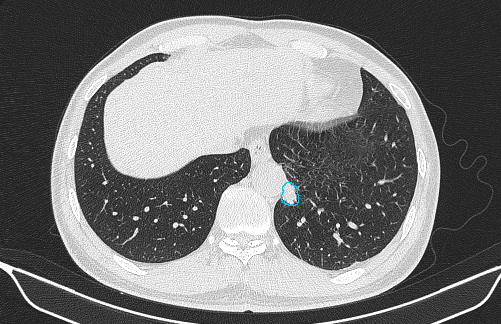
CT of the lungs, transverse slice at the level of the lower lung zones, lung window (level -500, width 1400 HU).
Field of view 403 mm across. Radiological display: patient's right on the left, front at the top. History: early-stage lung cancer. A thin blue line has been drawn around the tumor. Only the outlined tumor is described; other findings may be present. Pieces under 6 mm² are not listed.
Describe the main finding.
This slice shows a solid nodule within the lower left lung, about 1.9 x 1.4 cm. This is the known early-stage lung cancer.